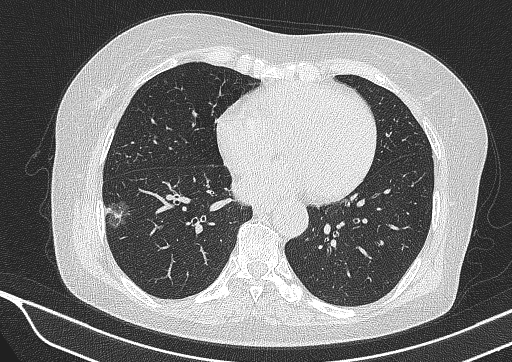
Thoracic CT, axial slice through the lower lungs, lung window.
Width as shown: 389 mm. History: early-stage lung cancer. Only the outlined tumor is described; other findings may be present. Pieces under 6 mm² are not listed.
Nodule within the lower right lung, about 22 by 20 mm in this plane. This is the known early-stage lung cancer.